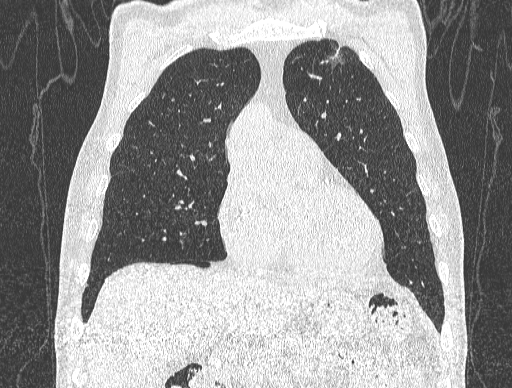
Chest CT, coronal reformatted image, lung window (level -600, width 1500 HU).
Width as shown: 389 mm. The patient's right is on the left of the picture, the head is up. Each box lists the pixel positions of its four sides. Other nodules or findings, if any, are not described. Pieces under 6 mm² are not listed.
Lesion in the upper left lung, surrounded by aerated lung, about 19 by 15 mm in this plane. It lies within left=327, top=47, right=344, bottom=69. Concerning for primary lung cancer.